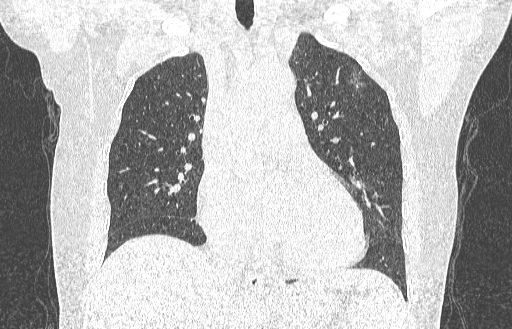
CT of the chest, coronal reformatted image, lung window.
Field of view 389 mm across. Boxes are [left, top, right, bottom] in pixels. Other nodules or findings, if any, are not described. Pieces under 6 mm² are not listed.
FINDINGS: There is a nodule in the upper left lung, surrounded by aerated lung, measuring about 1.9 x 1.6 cm on this plane. Location on the image: [346, 68, 364, 91].
Impression: Primary lung cancer should be considered.